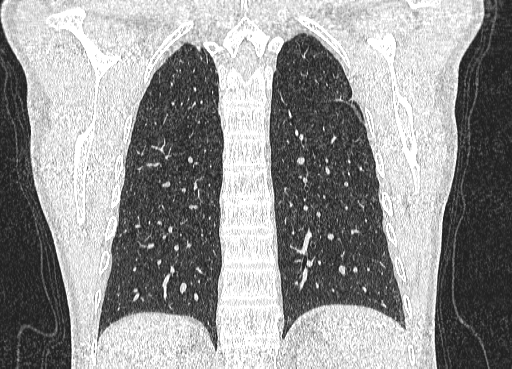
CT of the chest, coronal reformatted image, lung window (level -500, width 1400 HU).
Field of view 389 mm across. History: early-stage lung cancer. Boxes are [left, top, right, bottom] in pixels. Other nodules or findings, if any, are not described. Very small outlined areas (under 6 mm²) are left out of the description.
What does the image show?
Nodule in the left lung, surrounded by aerated lung, about 10 by 6 mm in this plane. Only the margin of the tumor lies in this plane.
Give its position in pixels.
It lies within [336, 95, 348, 100].